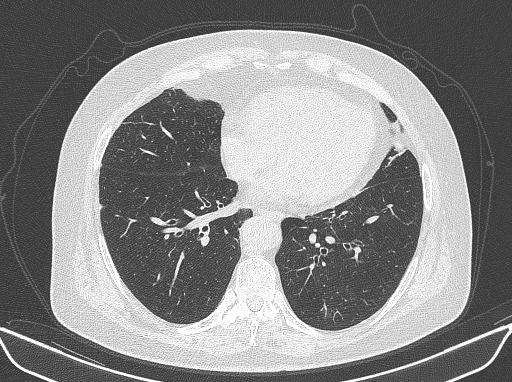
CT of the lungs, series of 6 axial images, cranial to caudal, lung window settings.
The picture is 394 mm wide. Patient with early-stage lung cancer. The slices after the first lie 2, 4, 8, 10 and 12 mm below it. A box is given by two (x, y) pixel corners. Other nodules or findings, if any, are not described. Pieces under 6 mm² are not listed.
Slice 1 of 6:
A nodule is seen within the lower left lung, with aerated lung around it, posteriorly; it measures about 11 x 7 mm here. This slice lies near the upper end of the tumor. Position: (320, 308)-(330, 319).
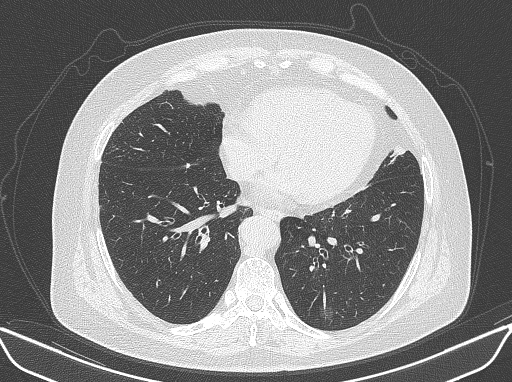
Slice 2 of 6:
At this level it is about 1.4 x 1.3 cm. Its bounding box is (318, 303)-(334, 319).
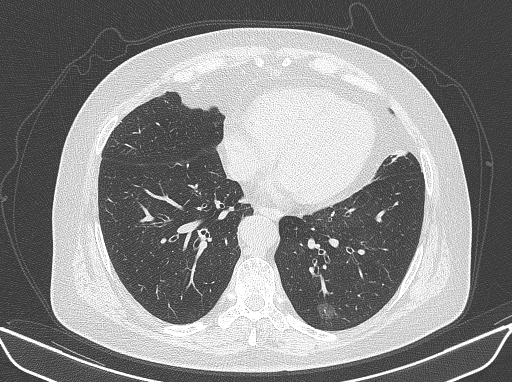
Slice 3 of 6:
It measures about 21 by 14 mm on this slice. Location on the image: (317, 302)-(341, 321).
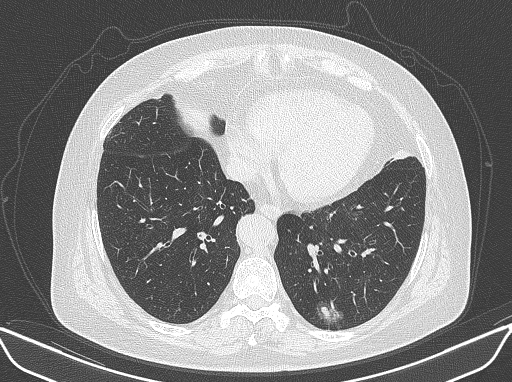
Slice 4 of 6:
The nodule measures about 2.3 x 1.8 cm here. Its bounding box is (317, 302)-(342, 325).
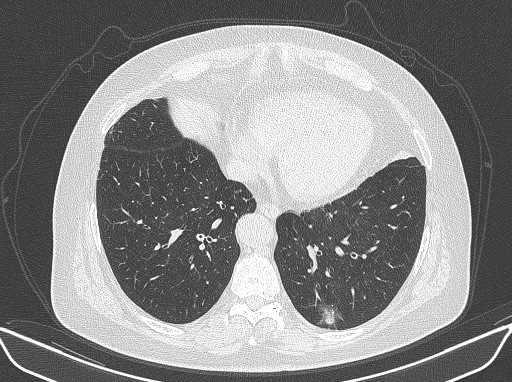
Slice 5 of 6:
It measures about 2.0 x 1.8 cm on this slice. Position: (318, 304)-(341, 325).
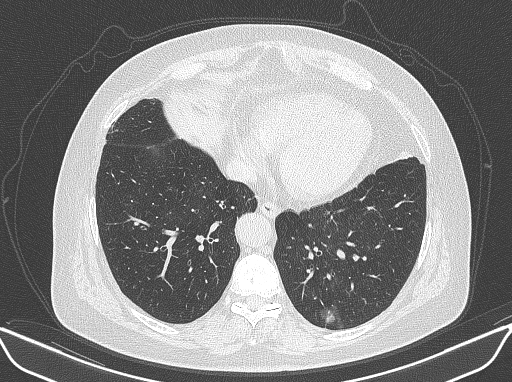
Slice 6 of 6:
The nodule measures about 15 by 13 mm here. Position: (320, 306)-(337, 323).
IMPRESSION: The nodule measures 2.3 x 1.8 cm at its widest and spans 17 mm craniocaudally. This is the known early-stage lung cancer.